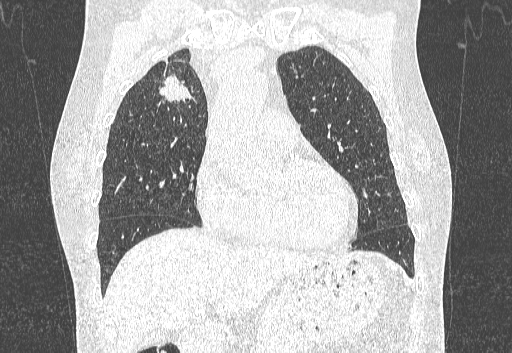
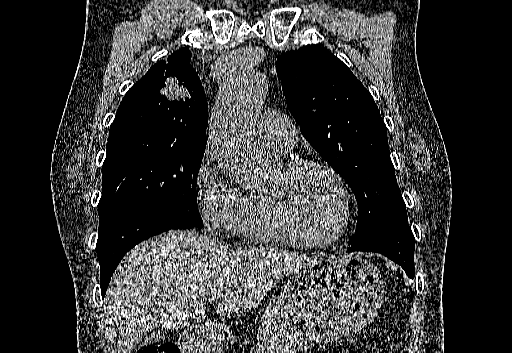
Thoracic CT, coronal reformat, lung window, then mediastinal window.
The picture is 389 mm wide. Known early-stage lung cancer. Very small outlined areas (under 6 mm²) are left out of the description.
- Findings: There is a solid nodule within the upper right lung, with aerated lung around it, measuring about 25 by 24 mm on this plane.
- Impression: This is the known early-stage lung cancer.